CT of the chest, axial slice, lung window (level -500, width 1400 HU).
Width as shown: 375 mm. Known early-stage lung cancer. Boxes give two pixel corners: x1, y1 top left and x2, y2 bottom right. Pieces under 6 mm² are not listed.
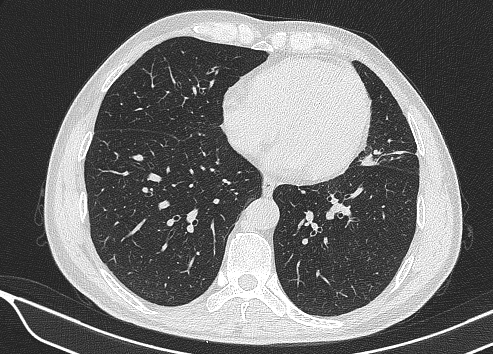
Description: Nodule in the lower left lung, surrounded by aerated lung, about 1.8 x 1.2 cm in this plane. The tumor is larger on the slices above. It lies within x1=361 y1=150 x2=380 y2=167.